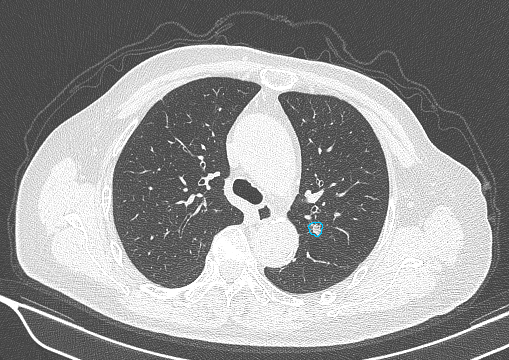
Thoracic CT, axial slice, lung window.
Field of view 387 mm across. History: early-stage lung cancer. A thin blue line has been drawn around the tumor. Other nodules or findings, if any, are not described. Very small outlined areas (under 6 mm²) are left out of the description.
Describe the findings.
Nodule within the left lung, with aerated lung around it, about 10 by 10 mm in this plane. This slice lies near the lower end of the tumor.